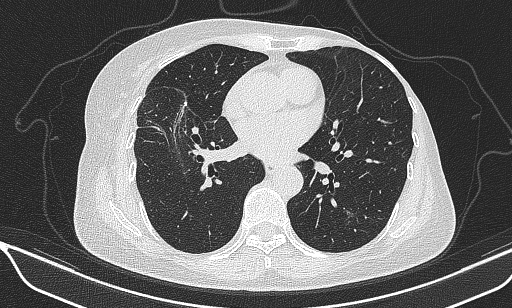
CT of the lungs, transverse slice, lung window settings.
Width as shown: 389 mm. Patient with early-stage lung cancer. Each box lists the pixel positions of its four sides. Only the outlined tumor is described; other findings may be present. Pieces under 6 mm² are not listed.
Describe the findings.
There is a nodule in the upper left lung, surrounded by aerated lung, posteriorly, measuring about 14 x 11 mm on this slice. In keeping with the known early-stage lung cancer.
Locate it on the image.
Location on the image: left=344, top=211, right=357, bottom=227.